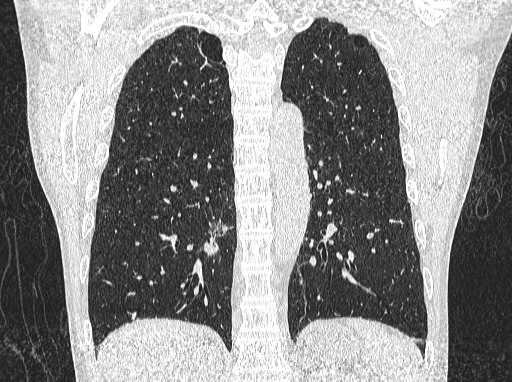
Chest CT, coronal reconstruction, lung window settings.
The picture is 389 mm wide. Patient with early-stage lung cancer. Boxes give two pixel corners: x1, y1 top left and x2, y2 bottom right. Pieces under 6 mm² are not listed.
On this image: This plane shows a solid nodule within the lower right lung, about 14 by 12 mm. Its bounding box is x1=204 y1=241 x2=218 y2=256.
Summary: In keeping with the known early-stage lung cancer.